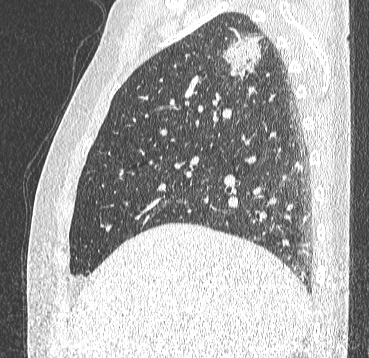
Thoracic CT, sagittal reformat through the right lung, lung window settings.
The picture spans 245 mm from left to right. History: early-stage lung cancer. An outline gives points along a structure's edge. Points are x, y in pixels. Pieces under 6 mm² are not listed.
There is a solid mass in the upper right lung, surrounded by aerated lung, toward the back, measuring about 3.3 x 2.8 cm on this plane. Its edge follows 239,30 244,30 250,35 260,35 263,47 260,61 255,63 247,76 242,76 241,74 235,76 232,74 232,68 227,67 225,60 217,53 218,50 223,50 227,47 230,33 238,32. In keeping with the known early-stage lung cancer.